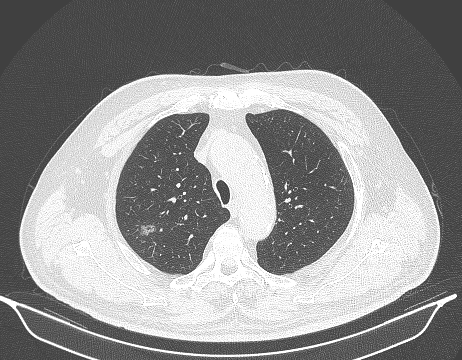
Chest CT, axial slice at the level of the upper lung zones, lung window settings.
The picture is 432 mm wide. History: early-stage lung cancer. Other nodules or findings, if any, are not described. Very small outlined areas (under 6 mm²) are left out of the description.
{"findings": "This slice shows a nodule within the upper right lung, with aerated lung around it, toward the back, about 1.9 x 1.3 cm.", "impression": "This is the known early-stage lung cancer."}